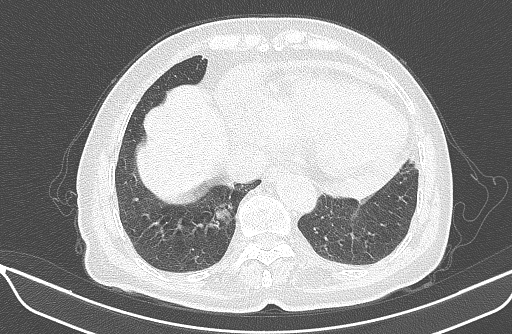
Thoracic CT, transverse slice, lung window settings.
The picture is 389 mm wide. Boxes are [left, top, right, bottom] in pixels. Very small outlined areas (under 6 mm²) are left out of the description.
Description: There is a nodule within the lower right lung, toward the back, measuring about 8 x 7 mm on this slice. This slice lies near the lower end of the tumor. Position: [218, 212, 227, 221].